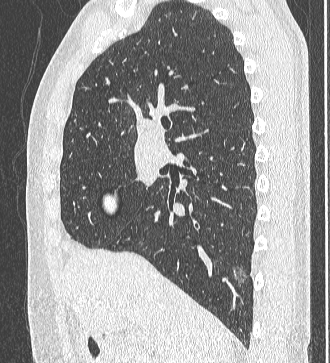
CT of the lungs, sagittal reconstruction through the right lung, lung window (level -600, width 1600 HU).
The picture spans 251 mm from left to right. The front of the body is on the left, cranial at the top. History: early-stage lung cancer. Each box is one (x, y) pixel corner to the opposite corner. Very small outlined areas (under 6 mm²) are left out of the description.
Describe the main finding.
Nodule within the lower right lung, toward the back, about 14 by 12 mm in this plane. Only the margin of the tumor lies in this plane.
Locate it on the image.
Its bounding box is (232, 263) to (246, 279).